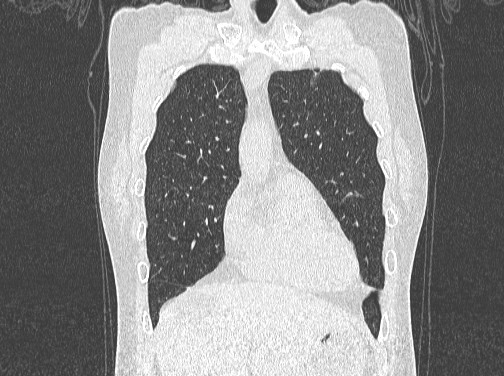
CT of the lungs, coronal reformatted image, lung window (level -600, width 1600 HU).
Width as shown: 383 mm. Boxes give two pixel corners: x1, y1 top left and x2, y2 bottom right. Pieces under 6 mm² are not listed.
Findings: This plane shows a ground-glass nodule within the upper left lung, with aerated lung around it, about 13 by 9 mm. Location on the image: x1=310 y1=72 x2=321 y2=86.
Conclusion: Suspicious for primary lung cancer.